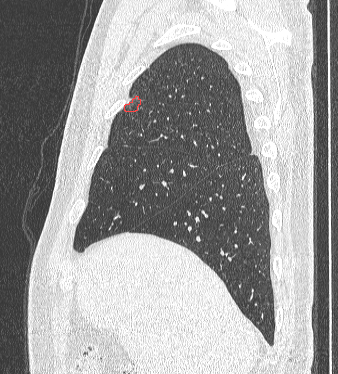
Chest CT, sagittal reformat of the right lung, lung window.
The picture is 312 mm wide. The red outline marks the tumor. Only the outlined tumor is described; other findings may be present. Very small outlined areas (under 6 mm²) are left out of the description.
Findings: A nodule is seen within the right lung, anteriorly; it measures about 1.7 x 1.0 cm here.
Impression: Suspicious for primary lung cancer.